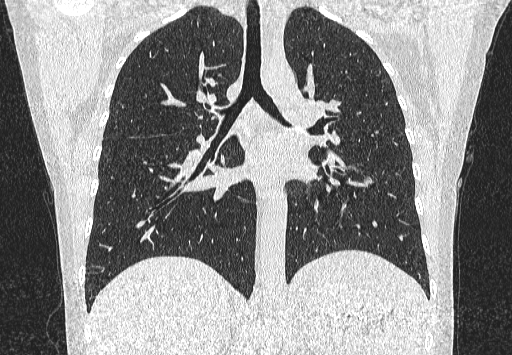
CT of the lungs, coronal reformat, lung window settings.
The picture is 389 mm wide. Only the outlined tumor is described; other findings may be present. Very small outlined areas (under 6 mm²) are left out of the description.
A nodule is seen within the left lung, with aerated lung around it; it measures about 16 x 13 mm here. Suspicious for primary lung cancer.